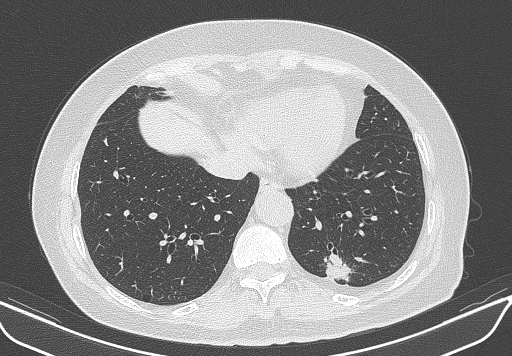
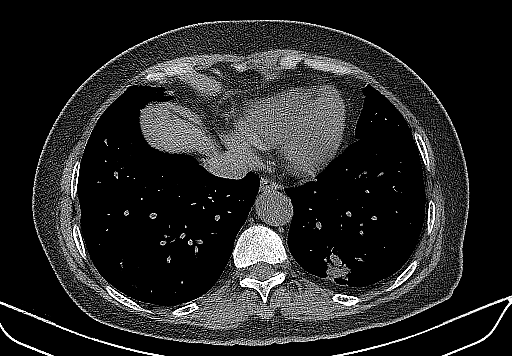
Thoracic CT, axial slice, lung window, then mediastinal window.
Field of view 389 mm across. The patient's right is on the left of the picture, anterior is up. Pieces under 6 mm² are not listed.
FINDINGS: A solid nodule is seen within the lower left lung, posteriorly; it measures about 22 by 20 mm here.
Summary: Primary lung cancer should be considered.